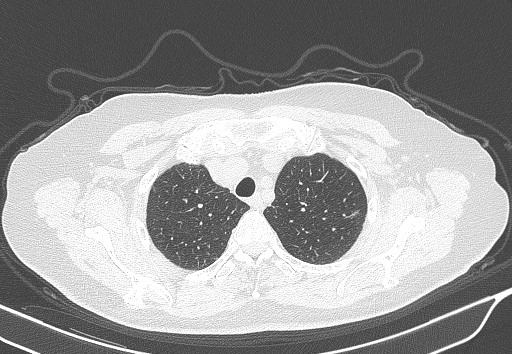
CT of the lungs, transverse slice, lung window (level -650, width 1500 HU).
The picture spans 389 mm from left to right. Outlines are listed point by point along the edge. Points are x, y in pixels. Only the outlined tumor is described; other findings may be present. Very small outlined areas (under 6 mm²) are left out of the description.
FINDINGS: A nodule is seen in the upper left lung, surrounded by aerated lung; it measures about 14 by 11 mm here. Its edge follows 356,208 359,210 357,216 353,217 350,221 347,222 345,219 344,212 346,210 350,212 353,211.
Summary: Primary lung cancer should be considered.